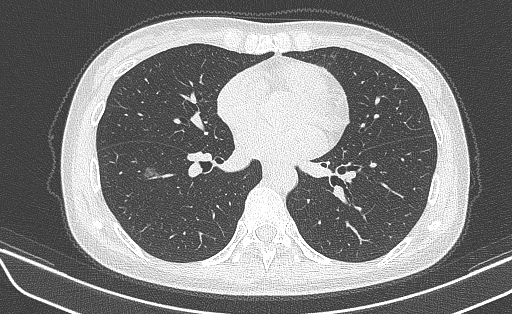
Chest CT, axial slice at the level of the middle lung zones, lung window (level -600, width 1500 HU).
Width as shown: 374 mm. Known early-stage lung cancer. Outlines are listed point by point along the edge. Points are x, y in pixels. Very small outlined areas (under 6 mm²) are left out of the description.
This slice shows a nodule in the mid right lung, surrounded by aerated lung, about 17 by 9 mm. Its outline runs through 149,167 154,167 164,176 164,178 161,180 158,177 154,179 151,176 149,177 145,176 143,172. This is the known early-stage lung cancer.